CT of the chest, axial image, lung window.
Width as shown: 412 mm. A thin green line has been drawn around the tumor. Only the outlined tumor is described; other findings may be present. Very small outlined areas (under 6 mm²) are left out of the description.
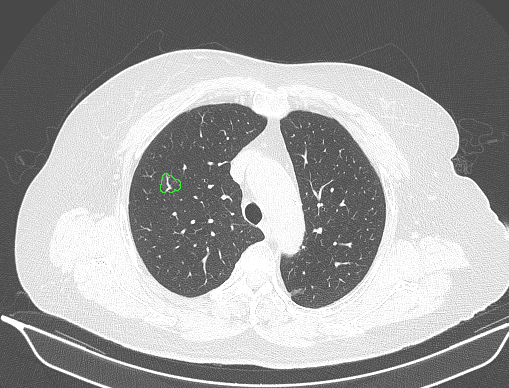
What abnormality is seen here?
This slice shows a pure ground-glass nodule in the upper right lung, surrounded by aerated lung, about 16 by 15 mm. Suspicious for primary lung cancer.